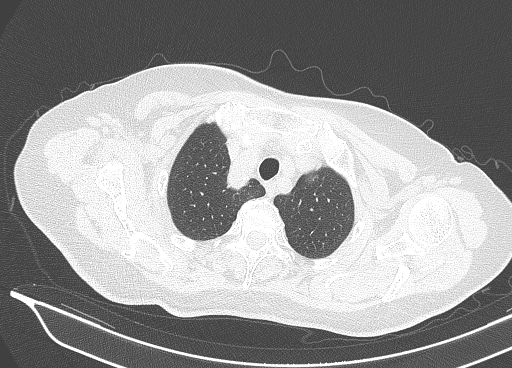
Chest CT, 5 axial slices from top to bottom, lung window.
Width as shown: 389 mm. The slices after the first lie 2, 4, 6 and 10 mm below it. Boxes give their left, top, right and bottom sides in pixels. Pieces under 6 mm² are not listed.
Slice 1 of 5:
Ground-glass nodule in the upper left lung, about 1.5 x 1.0 cm in this plane. Position: left=300, top=174, right=319, bottom=186.
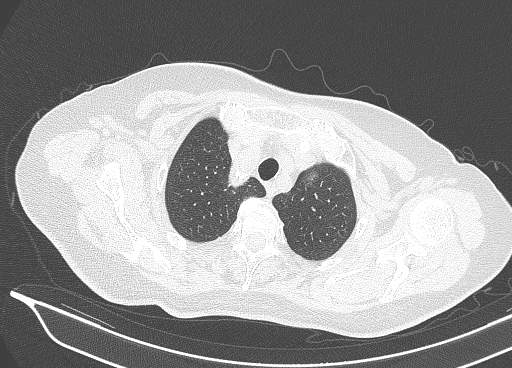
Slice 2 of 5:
There is a pure ground-glass nodule within the upper left lung, measuring about 1.6 x 1.2 cm on this slice. Position: left=300, top=170, right=319, bottom=186.
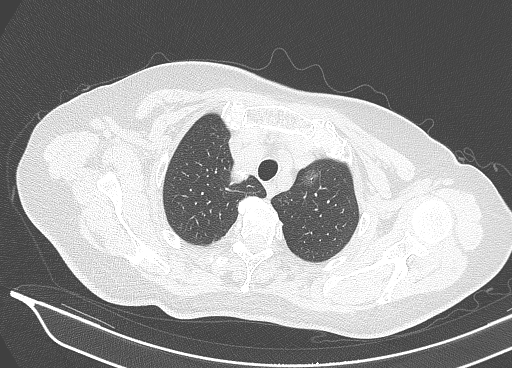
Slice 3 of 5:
Pure ground-glass nodule within the upper left lung, with aerated lung around it, about 1.6 x 1.4 cm in this plane. Its bounding box is left=300, top=168, right=319, bottom=187.
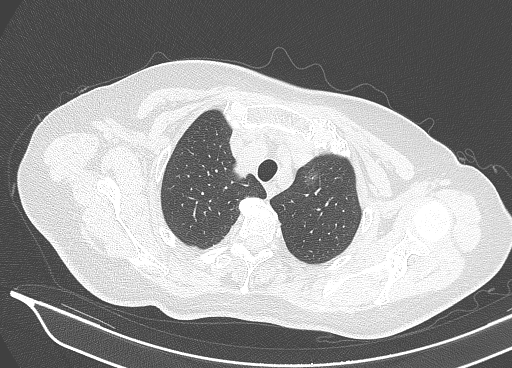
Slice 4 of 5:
At this level it is about 17 x 13 mm. Location on the image: left=300, top=166, right=320, bottom=186.
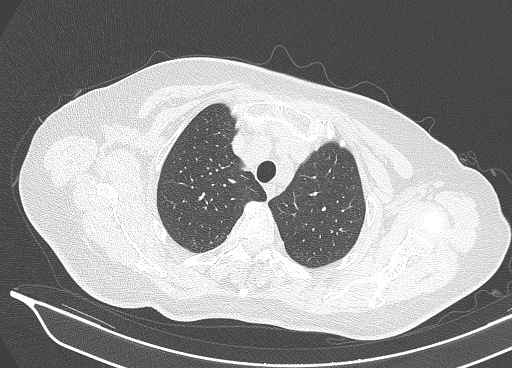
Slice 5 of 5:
It measures about 14 by 11 mm on this slice. Position: left=302, top=170, right=319, bottom=184.
Summary: The ground-glass nodule measures 17 x 13 mm at its widest and spans 16 mm craniocaudally. Primary lung cancer should be considered.